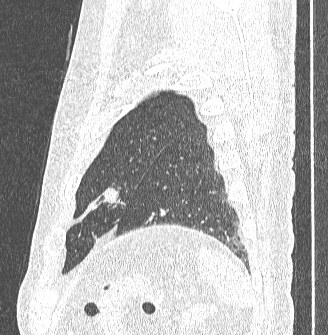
CT of the lungs, sagittal reconstruction through the left lung, lung window (level -700, width 1500 HU).
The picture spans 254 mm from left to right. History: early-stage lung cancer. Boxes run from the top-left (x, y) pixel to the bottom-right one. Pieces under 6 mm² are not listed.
Description: A solid nodule is seen within the lower left lung, with aerated lung around it; it measures about 1.8 x 1.7 cm here. It lies within (103, 184) to (120, 204).
Summary: This is the known early-stage lung cancer.